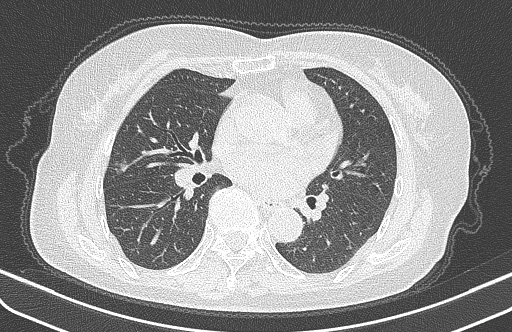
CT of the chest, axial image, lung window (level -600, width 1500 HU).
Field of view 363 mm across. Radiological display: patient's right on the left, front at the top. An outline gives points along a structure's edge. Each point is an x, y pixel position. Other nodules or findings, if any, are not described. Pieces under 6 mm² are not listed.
- Findings: A nodule is seen within the mid right lung, with aerated lung around it; it measures about 14 by 11 mm here.
- Position: 123,157 127,159 129,167 125,173 120,175 115,171 115,164 118,160 120,160.
- Impression: Primary lung cancer should be considered.